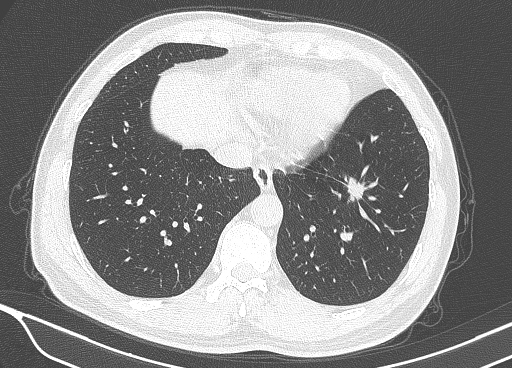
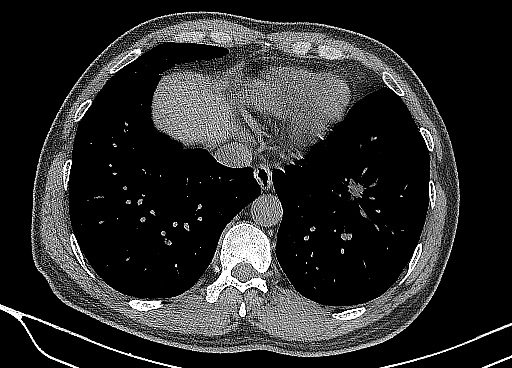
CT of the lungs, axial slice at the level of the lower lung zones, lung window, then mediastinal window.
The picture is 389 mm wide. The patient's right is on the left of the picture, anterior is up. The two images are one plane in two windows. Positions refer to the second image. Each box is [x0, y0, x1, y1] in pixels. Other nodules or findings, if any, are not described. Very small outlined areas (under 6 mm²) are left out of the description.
There is a solid nodule in the lower left lung, surrounded by aerated lung, measuring about 24 x 19 mm on this slice. Location on the image: [344, 177, 371, 203]. Suspicious for primary lung cancer.